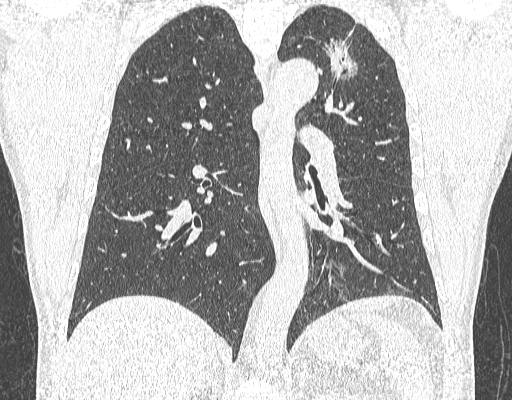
CT of the chest, coronal reformat, lung window settings.
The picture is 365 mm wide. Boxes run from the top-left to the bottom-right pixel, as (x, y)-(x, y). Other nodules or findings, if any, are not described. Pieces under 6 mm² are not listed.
{"findings": "This plane shows a nodule within the upper left lung, with aerated lung around it, about 34 by 22 mm.", "position": "(324, 38)-(356, 80).", "impression": "Primary lung cancer should be considered."}